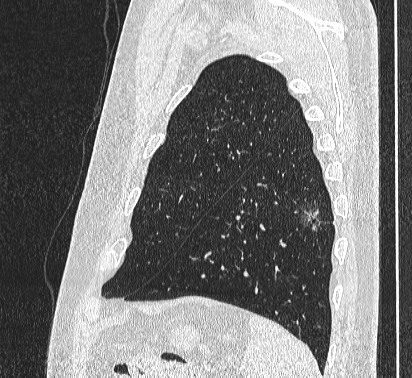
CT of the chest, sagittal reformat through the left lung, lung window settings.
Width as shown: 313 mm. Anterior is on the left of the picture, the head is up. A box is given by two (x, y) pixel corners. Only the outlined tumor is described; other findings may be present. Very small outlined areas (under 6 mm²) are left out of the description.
- Findings: There is a nodule in the left lung, surrounded by aerated lung, posteriorly, measuring about 24 by 17 mm on this plane.
- Position: (301, 203)-(325, 232).
- Impression: Suspicious for primary lung cancer.